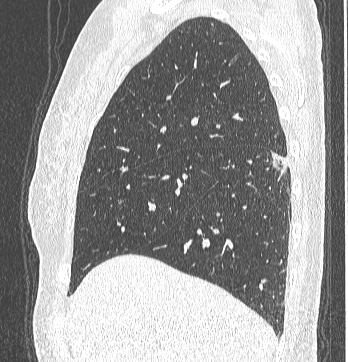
CT of the chest, sagittal reconstruction through the right lung, lung window (level -650, width 1500 HU).
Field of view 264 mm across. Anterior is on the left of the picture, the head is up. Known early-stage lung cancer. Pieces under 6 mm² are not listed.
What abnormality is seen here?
A nodule is seen in the mid right lung, toward the back; it measures about 22 by 14 mm here. In keeping with the known early-stage lung cancer.